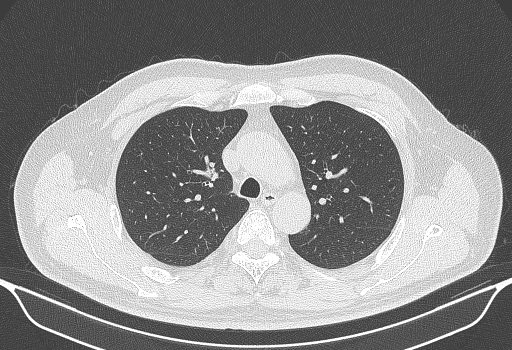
CT of the chest, axial image, lung window.
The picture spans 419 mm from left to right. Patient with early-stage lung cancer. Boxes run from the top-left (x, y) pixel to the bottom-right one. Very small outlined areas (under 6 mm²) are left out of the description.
FINDINGS: A nodule is seen within the right lung; it measures about 1.4 x 1.1 cm here. It lies within (203, 168) to (219, 180).
Summary: In keeping with the known early-stage lung cancer.